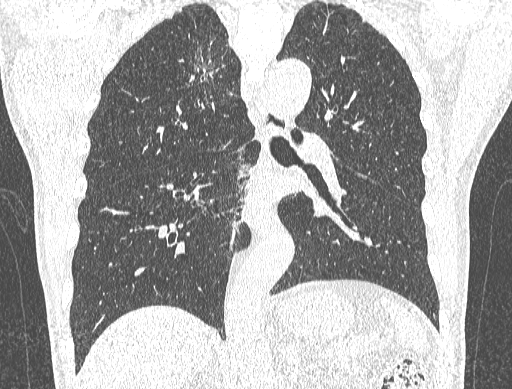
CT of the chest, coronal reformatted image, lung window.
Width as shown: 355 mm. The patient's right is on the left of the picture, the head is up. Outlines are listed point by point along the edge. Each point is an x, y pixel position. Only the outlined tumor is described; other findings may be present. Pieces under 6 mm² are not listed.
Description: A lesion is seen in the upper right lung, surrounded by aerated lung; it measures about 24 by 19 mm here. Its edge follows (206, 45) (213, 46) (214, 57) (212, 61) (217, 63) (217, 67) (212, 69) (210, 78) (204, 78) (202, 71) (194, 71) (191, 67) (194, 52) (196, 52) (198, 48) (204, 48).
IMPRESSION: Primary lung cancer should be considered.